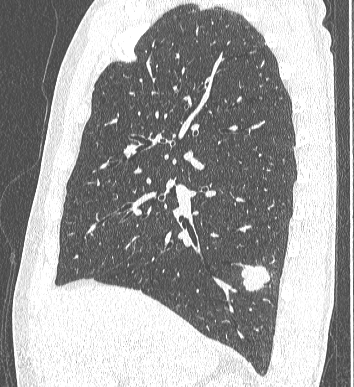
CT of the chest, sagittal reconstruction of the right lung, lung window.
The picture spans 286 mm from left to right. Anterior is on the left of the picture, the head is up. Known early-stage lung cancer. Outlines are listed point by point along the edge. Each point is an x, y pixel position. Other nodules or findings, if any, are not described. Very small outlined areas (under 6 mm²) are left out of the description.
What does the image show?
There is a solid lesion within the lower right lung, with aerated lung around it, toward the back, measuring about 27 by 26 mm on this plane. This is the known early-stage lung cancer.
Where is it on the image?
Its edge follows 252,263 256,265 257,264 264,264 267,272 271,275 270,282 265,283 264,288 259,289 258,292 256,293 249,293 248,290 245,288 245,286 242,284 243,280 242,273 244,265.